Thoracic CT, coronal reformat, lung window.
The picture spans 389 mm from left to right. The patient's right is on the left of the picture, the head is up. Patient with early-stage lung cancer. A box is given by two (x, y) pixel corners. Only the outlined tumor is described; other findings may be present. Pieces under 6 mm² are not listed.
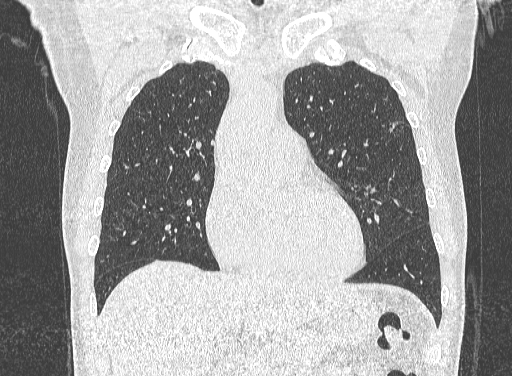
Nodule within the left lung, with aerated lung around it, about 1.5 x 1.3 cm in this plane. Position: (388, 120)-(404, 136). This is the known early-stage lung cancer.